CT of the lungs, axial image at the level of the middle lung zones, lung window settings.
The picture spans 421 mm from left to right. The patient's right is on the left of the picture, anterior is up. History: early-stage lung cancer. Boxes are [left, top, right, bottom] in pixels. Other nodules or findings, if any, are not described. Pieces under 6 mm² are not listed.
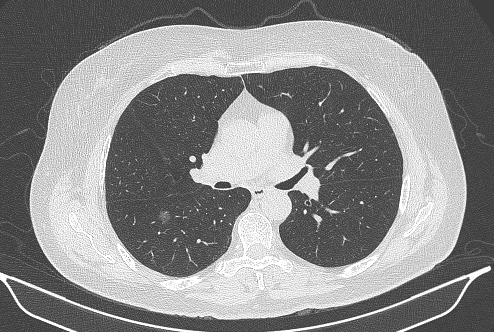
On this image: A ground-glass nodule is seen in the mid right lung, surrounded by aerated lung, posteriorly; it measures about 12 x 10 mm here. It lies within [159, 210, 169, 222].
Conclusion: This is the known early-stage lung cancer.